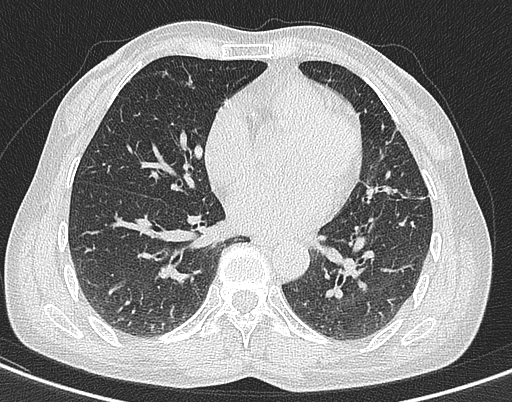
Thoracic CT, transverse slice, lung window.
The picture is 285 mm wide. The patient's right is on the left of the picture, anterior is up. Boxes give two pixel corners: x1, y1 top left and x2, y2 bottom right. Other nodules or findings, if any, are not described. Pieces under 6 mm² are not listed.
FINDINGS: This slice shows a nodule in the lower left lung, surrounded by aerated lung, about 5 by 5 mm. The tumor is larger on the slices above. Location on the image: x1=402 y1=194 x2=409 y2=200.